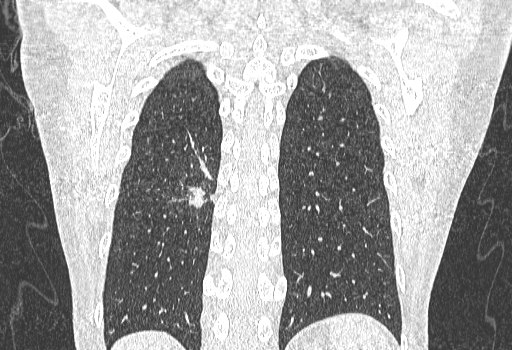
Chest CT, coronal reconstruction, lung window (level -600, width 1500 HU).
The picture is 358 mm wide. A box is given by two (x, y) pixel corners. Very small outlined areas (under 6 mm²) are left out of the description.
{"findings": "Two separate areas of tumor are outlined on this plane. The tumor lies in the right lung, surrounded by aerated lung. Part 1 measures about 18 by 15 mm. Part 2 measures about 5 by 4 mm. Only the margin of the tumor lies in this plane.", "position": "Part 1. Position: (187, 182)-(208, 204). Part 2. Position: (201, 169)-(206, 175)."}